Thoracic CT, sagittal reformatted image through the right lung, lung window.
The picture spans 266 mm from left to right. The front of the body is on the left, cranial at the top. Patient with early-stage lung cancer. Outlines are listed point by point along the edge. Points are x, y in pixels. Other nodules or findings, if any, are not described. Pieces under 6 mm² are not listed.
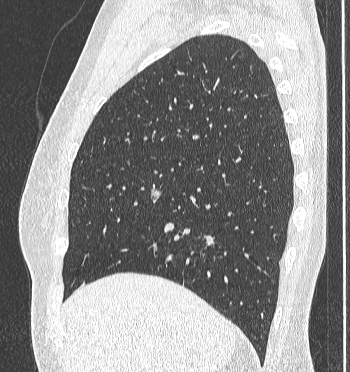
Description: There is a nodule in the right lung, surrounded by aerated lung, measuring about 14 by 10 mm on this plane. Outline: 152,188 161,188 161,194 159,196 159,199 156,200 156,202 151,202 150,199.
Conclusion: This is the known early-stage lung cancer.